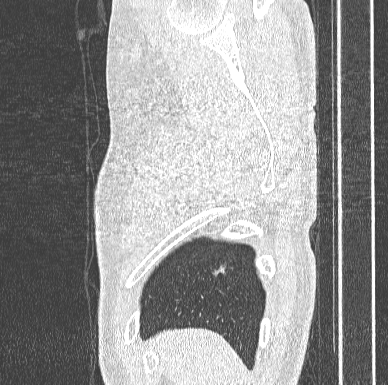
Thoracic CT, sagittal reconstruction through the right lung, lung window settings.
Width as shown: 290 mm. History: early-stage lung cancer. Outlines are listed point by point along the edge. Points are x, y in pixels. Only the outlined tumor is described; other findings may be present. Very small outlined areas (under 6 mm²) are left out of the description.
Description: Nodule in the lower right lung, surrounded by aerated lung, about 1.3 x 1.0 cm in this plane. Outline: (220, 266) (227, 266) (226, 270) (227, 276) (224, 276) (223, 274) (221, 274) (220, 277) (214, 276) (213, 271) (215, 269) (218, 269).
IMPRESSION: In keeping with the known early-stage lung cancer.